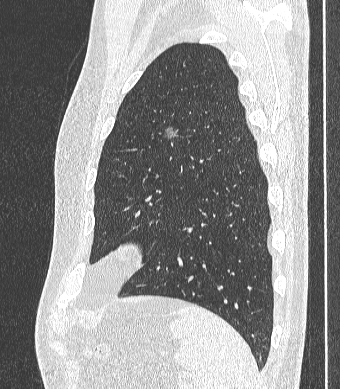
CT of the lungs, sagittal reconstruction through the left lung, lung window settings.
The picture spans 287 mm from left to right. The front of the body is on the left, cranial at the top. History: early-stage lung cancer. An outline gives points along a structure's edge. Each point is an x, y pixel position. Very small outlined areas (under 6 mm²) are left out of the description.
Findings: There is a nodule within the left lung, with aerated lung around it, measuring about 14 x 13 mm on this plane. Its outline runs through 170,126 174,129 175,128 177,129 178,138 175,140 173,139 168,140 165,138 166,128 168,128.
Impression: This is the known early-stage lung cancer.